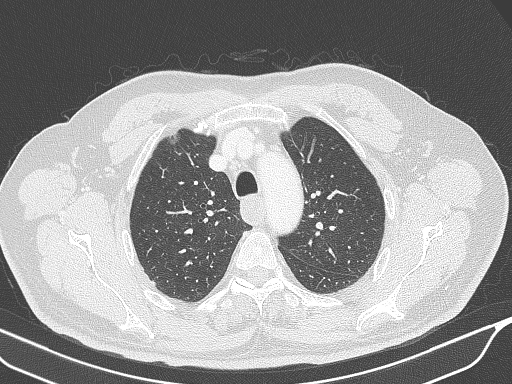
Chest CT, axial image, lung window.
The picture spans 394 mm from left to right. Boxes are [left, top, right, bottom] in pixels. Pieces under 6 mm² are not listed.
FINDINGS: A nodule is seen in the upper right lung, toward the front; it measures about 11 by 8 mm here. This slice lies near the upper end of the tumor. It lies within [168, 135, 180, 144].